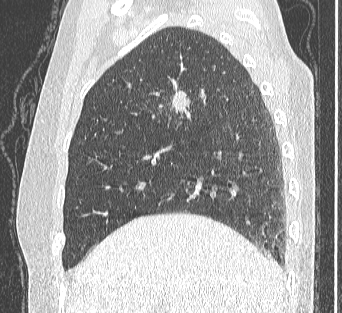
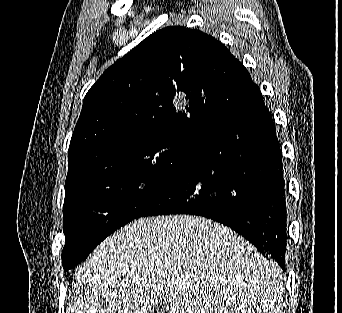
CT of the lungs, sagittal reformatted image through the right lung, shown in a lung window and a soft-tissue window.
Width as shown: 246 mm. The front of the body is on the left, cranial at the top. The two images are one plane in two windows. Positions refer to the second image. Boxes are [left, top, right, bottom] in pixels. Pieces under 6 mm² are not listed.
Findings: Solid nodule within the right lung, with aerated lung around it, about 2.3 x 1.7 cm in this plane. It has a median CT number of about 20 HU. Its bounding box is [171, 89, 192, 119].
IMPRESSION: Primary lung cancer should be considered.